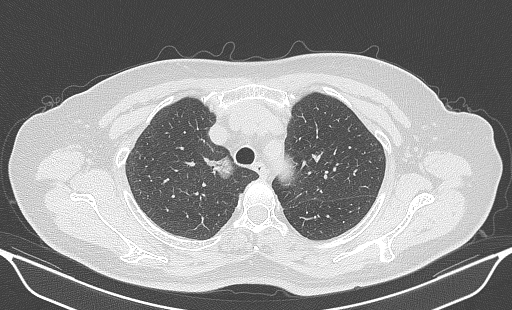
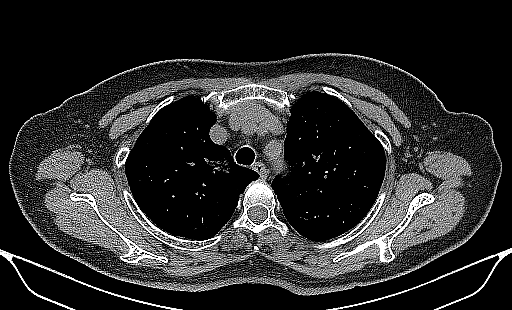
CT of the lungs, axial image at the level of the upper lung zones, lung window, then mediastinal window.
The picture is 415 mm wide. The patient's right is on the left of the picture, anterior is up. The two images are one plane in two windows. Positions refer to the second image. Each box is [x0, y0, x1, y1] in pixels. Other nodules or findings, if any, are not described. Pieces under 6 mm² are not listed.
On this image: A nodule is seen within the upper right lung; it measures about 2.6 x 1.9 cm here. Location on the image: [205, 155, 233, 180].
Impression: Suspicious for primary lung cancer.